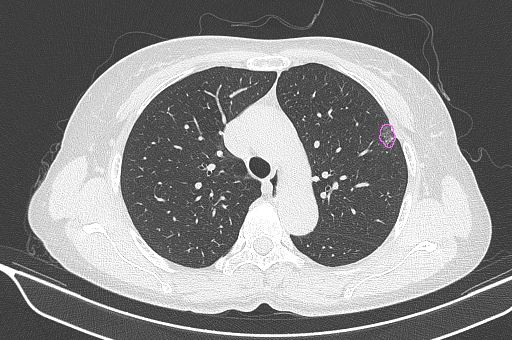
Thoracic CT, transverse slice, lung window.
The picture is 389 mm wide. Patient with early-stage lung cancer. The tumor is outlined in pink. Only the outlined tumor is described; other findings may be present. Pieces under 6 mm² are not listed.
A nodule is seen in the upper left lung; it measures about 17 by 11 mm here. This is the known early-stage lung cancer.